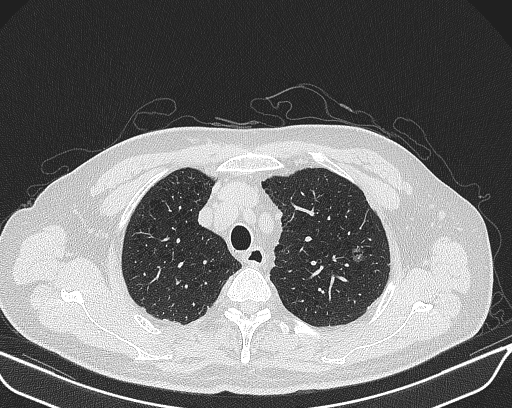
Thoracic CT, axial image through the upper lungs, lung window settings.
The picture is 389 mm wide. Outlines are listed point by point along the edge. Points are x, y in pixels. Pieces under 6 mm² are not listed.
Nodule within the upper left lung, with aerated lung around it, about 12 x 10 mm in this plane. Outline: (357, 247) (360, 248) (364, 257) (359, 262) (353, 259) (352, 257) (352, 252). Suspicious for primary lung cancer.